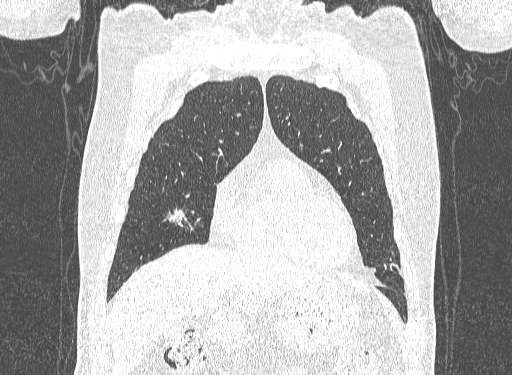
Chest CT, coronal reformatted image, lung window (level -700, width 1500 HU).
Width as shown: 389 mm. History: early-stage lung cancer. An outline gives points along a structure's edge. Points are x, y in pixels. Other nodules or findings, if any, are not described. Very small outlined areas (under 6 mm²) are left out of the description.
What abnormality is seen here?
A nodule is seen in the right lung, surrounded by aerated lung; it measures about 16 x 12 mm here. In keeping with the known early-stage lung cancer.
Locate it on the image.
Outline: 179,205 182,208 183,212 182,219 178,223 176,221 170,221 169,219 166,219 166,213 169,211 173,211.